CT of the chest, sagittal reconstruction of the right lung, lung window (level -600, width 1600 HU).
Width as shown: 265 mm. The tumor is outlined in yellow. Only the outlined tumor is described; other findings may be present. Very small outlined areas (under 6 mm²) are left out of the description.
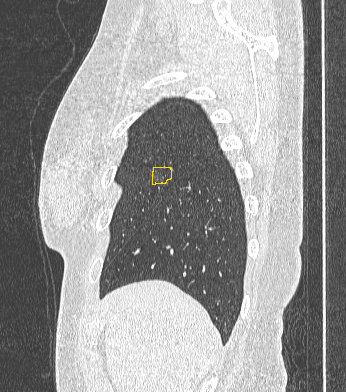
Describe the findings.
There is a nodule in the mid right lung, surrounded by aerated lung, measuring about 18 x 14 mm on this plane. Suspicious for primary lung cancer.